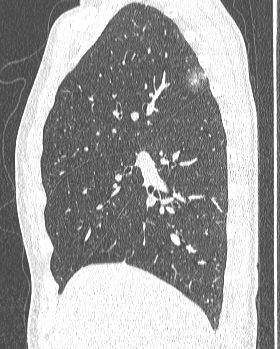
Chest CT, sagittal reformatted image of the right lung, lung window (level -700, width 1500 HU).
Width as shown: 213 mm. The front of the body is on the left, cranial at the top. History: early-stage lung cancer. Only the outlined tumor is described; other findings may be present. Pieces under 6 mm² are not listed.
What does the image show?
Nodule within the upper right lung, toward the back, about 2.2 x 1.8 cm in this plane. In keeping with the known early-stage lung cancer.